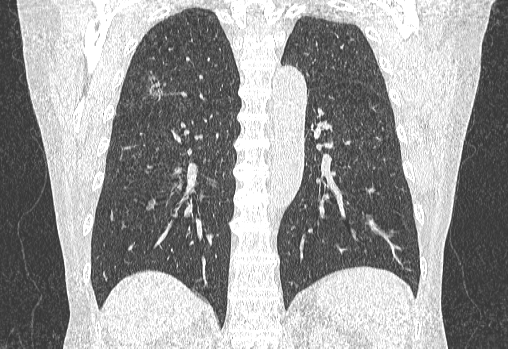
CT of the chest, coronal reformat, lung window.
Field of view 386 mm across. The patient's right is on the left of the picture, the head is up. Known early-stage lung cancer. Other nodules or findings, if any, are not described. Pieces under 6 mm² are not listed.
- Findings: There is a nodule within the upper right lung, with aerated lung around it, measuring about 23 by 18 mm on this plane.
- Impression: This is the known early-stage lung cancer.